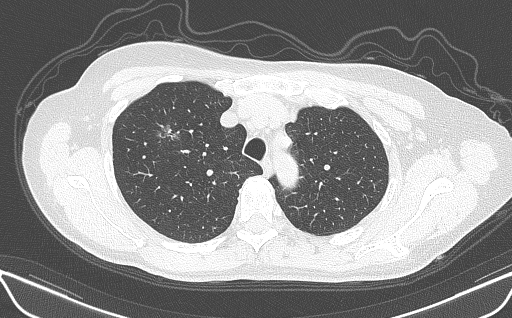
Chest CT, series of 4 axial images, cranial to caudal, lung window settings.
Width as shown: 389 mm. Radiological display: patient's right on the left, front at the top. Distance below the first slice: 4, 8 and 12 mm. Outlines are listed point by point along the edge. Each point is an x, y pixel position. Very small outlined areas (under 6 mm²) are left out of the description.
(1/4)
This slice shows a nodule in the upper right lung, surrounded by aerated lung, about 1.4 x 1.0 cm. Its outline runs through 168,126 171,127 170,131 171,134 177,134 177,139 168,138 168,136 164,134 162,135 166,132 163,131 163,128.
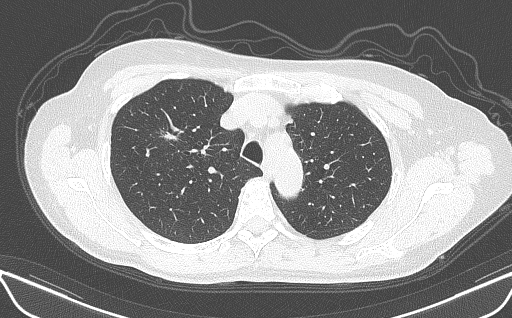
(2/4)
It measures about 17 x 12 mm on this slice.
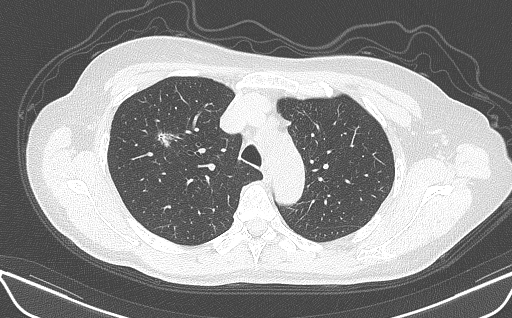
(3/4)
The nodule measures about 17 by 13 mm here.
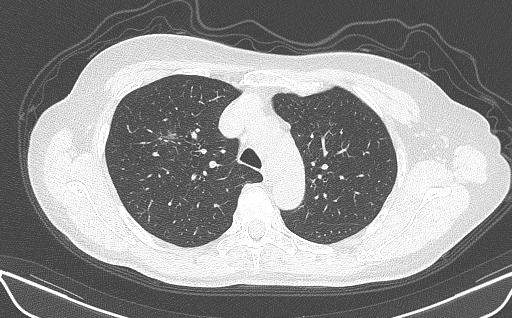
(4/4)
Nodule in the right lung, surrounded by aerated lung, about 1.5 x 1.0 cm in this plane.
IMPRESSION: The nodule measures 17 by 13 mm at its widest and spans 21 mm craniocaudally. Primary lung cancer should be considered.